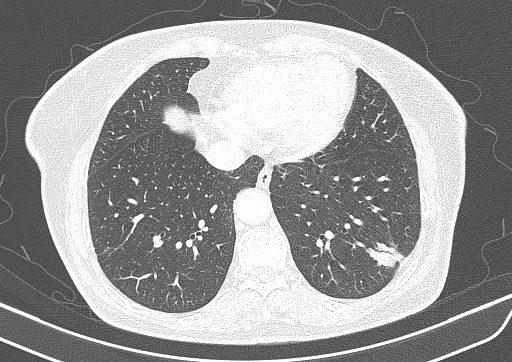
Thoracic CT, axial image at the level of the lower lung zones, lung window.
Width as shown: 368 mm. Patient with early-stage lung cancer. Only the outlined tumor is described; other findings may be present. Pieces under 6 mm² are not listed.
- Findings: A solid nodule is seen within the lower left lung, toward the back; it measures about 2.7 x 1.8 cm here.
- Impression: In keeping with the known early-stage lung cancer.